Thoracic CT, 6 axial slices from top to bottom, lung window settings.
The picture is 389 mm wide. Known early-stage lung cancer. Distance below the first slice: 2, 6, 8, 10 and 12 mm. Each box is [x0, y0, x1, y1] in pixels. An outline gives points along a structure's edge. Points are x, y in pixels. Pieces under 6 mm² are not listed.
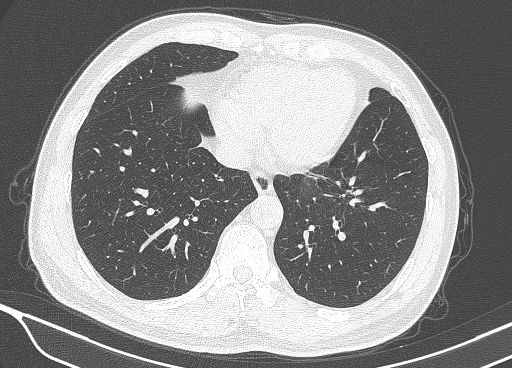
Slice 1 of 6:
Two separate areas of tumor are outlined on this slice. The tumor lies in the lower left lung. Part 1 measures about 17 by 10 mm. Part 2 measures about 12 by 6 mm. Part 1. Location on the image: [343, 185, 362, 198]. Part 2. It lies within [349, 198, 363, 205].
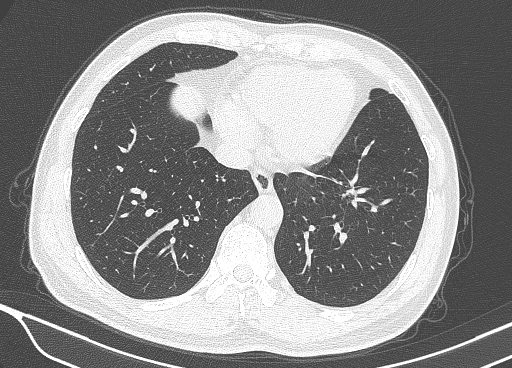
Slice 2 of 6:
Solid nodule in the lower left lung, surrounded by aerated lung, about 21 by 18 mm in this plane. Position: [341, 185, 366, 207].
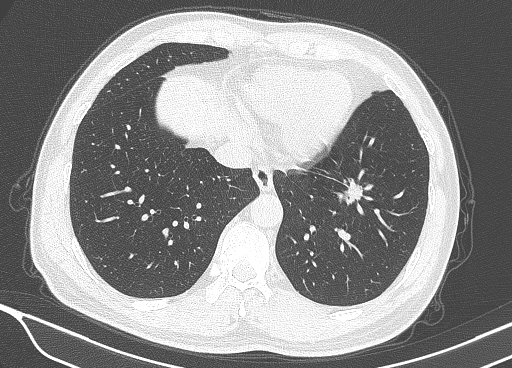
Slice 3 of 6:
The solid nodule measures about 29 x 24 mm here. Its outline runs through 349,178 363,188 368,185 372,187 369,190 362,191 360,197 366,199 366,201 360,197 357,201 358,207 355,201 349,205 345,203 344,199 340,201 335,194 337,191 342,194 347,189 349,185 347,179.
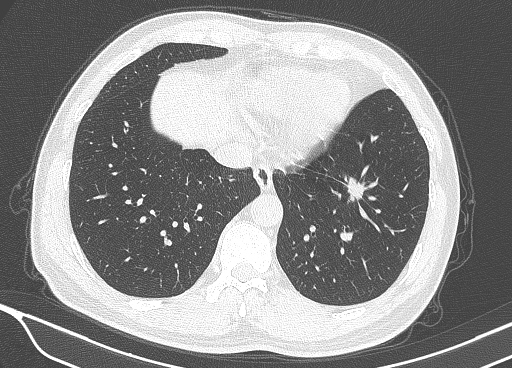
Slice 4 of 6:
The solid nodule measures about 24 by 19 mm here. It lies within [344, 177, 371, 203].
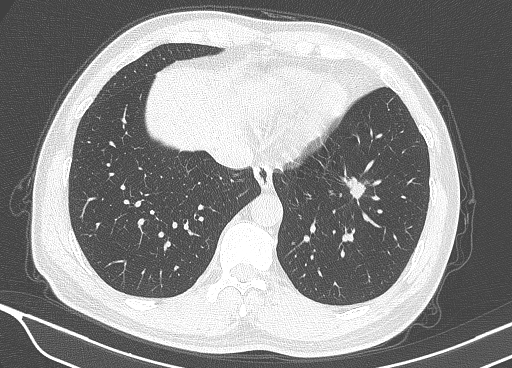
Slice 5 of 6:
The solid nodule measures about 20 x 14 mm here. Its bounding box is [346, 177, 366, 201].
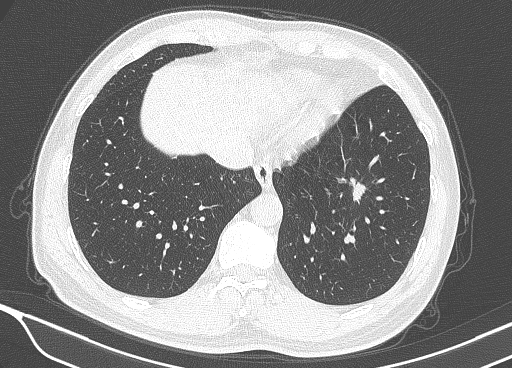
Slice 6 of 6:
It measures about 20 by 12 mm on this slice. Its bounding box is [349, 177, 365, 202].
IMPRESSION: Solid nodule measuring 29 x 24 mm on its widest slice and 18 mm from top to bottom, volume about 3 mL. In keeping with the known early-stage lung cancer.